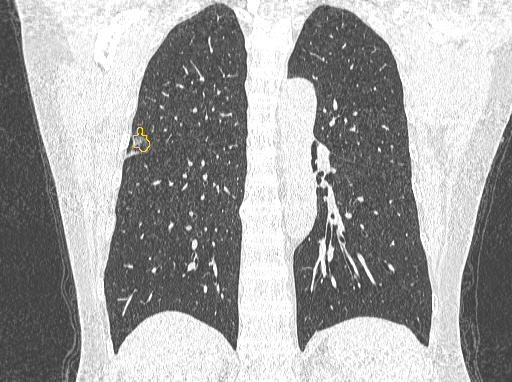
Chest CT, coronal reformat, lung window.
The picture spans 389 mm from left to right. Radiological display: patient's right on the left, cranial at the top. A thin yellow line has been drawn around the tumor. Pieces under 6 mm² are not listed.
This plane shows a nodule within the mid right lung, with aerated lung around it, about 1.8 x 1.2 cm. Suspicious for primary lung cancer.